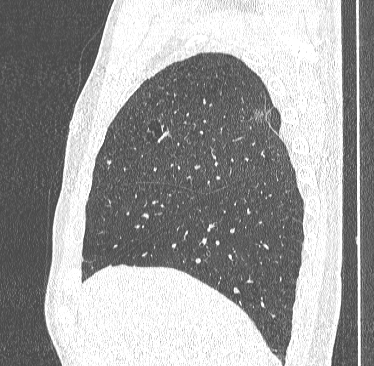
CT of the lungs, sagittal reconstruction of the right lung, lung window settings.
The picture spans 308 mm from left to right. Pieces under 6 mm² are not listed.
Findings: This plane shows a nodule within the right lung, with aerated lung around it, posteriorly, about 20 by 19 mm.
IMPRESSION: Primary lung cancer should be considered.